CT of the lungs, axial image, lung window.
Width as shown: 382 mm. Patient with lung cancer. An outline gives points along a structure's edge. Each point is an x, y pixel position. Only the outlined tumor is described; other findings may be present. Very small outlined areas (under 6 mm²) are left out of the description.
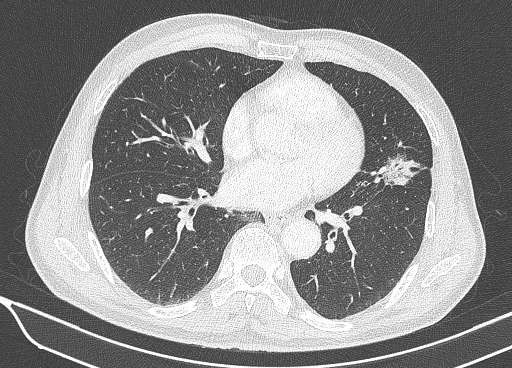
There is a mass within the lower left lung, with aerated lung around it, measuring about 36 by 25 mm on this slice. Its outline runs through 400,155 405,157 412,157 415,162 420,163 417,164 416,170 414,170 413,173 409,176 410,177 409,181 405,182 403,187 384,188 381,182 376,181 375,179 376,175 374,170 377,167 384,167 388,158 397,157. In keeping with the known lung cancer.